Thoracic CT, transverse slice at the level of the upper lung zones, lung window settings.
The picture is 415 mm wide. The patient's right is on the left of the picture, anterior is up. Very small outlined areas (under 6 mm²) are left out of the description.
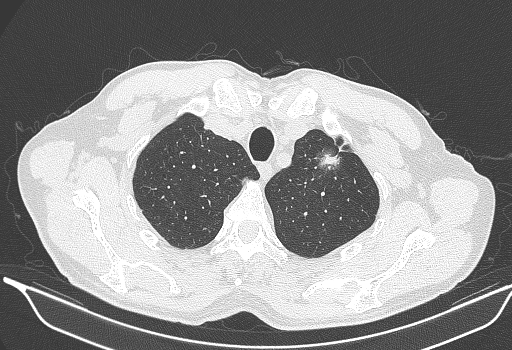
Description: This slice shows a solid nodule within the upper left lung, with aerated lung around it, about 2.0 x 1.8 cm.
IMPRESSION: Suspicious for primary lung cancer.